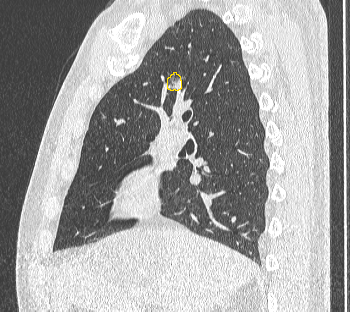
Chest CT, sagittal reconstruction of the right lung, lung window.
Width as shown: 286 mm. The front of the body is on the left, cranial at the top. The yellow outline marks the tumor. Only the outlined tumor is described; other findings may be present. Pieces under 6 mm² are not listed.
- Findings: This plane shows a nodule within the right lung, about 14 by 12 mm.
- Impression: Concerning for primary lung cancer.